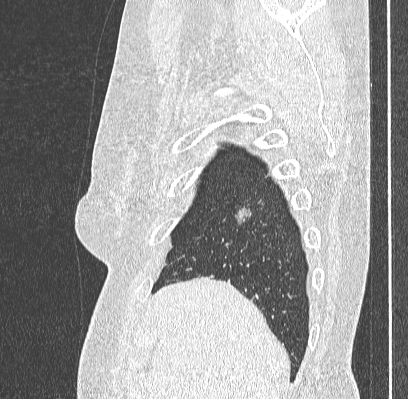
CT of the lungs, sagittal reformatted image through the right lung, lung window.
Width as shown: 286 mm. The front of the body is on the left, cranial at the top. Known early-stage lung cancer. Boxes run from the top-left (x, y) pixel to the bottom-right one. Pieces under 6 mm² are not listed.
On this image: Nodule within the right lung, with aerated lung around it, about 16 by 10 mm in this plane. Position: (235, 207) to (252, 226).
Impression: In keeping with the known early-stage lung cancer.